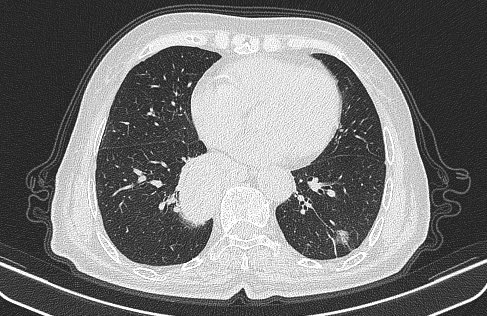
CT of the lungs, transverse slice through the lower lungs, lung window.
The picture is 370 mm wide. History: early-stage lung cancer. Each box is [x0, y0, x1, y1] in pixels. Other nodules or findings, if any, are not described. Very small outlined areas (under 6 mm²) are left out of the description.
Findings: A lesion is seen within the lower left lung, with aerated lung around it, toward the back; it measures about 14 x 12 mm here. It lies within [333, 230, 349, 245].
Summary: In keeping with the known early-stage lung cancer.